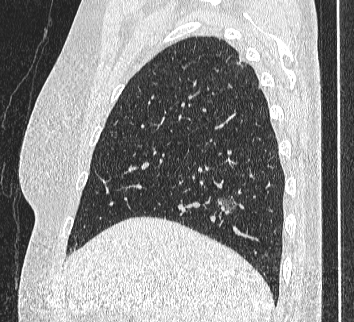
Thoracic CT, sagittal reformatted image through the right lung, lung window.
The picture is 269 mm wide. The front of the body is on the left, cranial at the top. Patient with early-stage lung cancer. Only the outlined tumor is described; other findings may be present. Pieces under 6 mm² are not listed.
Findings: A nodule is seen within the lower right lung, with aerated lung around it, posteriorly; it measures about 21 x 15 mm here.
IMPRESSION: This is the known early-stage lung cancer.